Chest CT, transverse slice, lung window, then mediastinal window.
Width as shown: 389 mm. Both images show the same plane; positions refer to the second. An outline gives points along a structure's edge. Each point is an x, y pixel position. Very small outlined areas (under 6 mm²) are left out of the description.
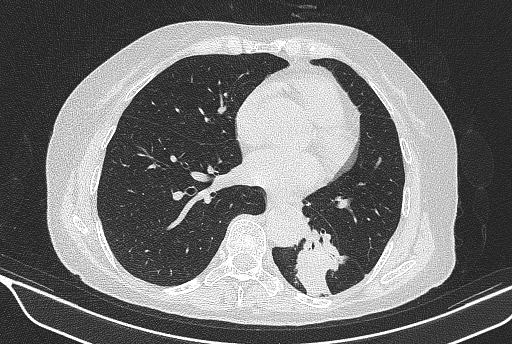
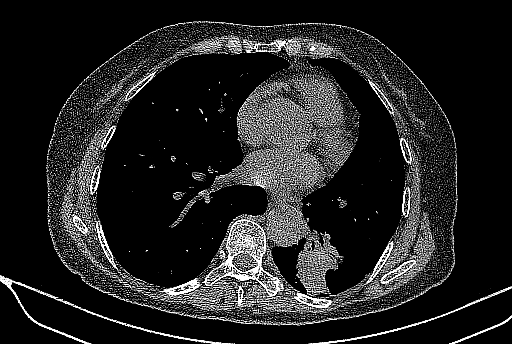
Solid mass in the left lung, toward the back, about 5.2 x 3.6 cm in this plane. It has a median attenuation of about 30 HU. Outline: (312, 229) (323, 234) (331, 234) (331, 244) (340, 257) (338, 269) (334, 272) (330, 270) (325, 275) (327, 293) (322, 296) (317, 293) (310, 294) (304, 285) (299, 283) (296, 275) (296, 263) (299, 260) (295, 254) (303, 249) (303, 244). Primary lung cancer should be considered.